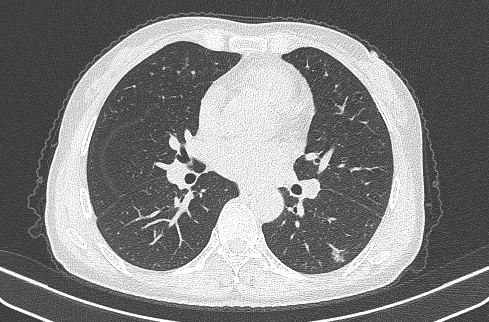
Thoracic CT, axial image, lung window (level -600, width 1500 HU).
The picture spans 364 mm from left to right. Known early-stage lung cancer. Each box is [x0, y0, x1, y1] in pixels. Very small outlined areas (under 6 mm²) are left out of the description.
On this image: This slice shows a nodule in the mid left lung, surrounded by aerated lung, posteriorly, about 13 x 11 mm. It lies within [331, 248, 345, 263].
Impression: In keeping with the known early-stage lung cancer.